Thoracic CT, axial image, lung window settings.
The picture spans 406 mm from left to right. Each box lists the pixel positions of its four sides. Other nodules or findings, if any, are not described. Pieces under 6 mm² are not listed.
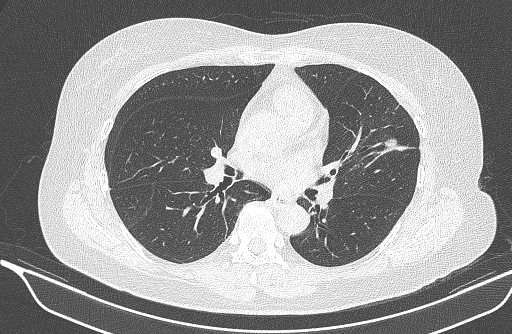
FINDINGS: There is a lesion within the mid left lung, with aerated lung around it, measuring about 19 x 11 mm on this slice. This slice lies near the lower end of the tumor. Position: left=380, top=137, right=402, bottom=152.